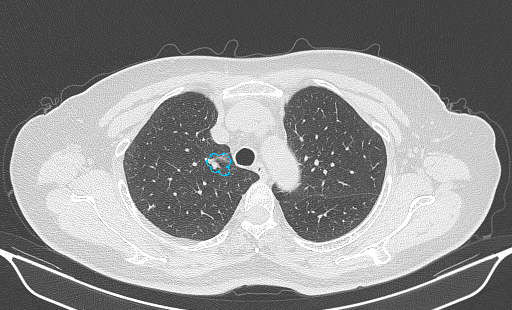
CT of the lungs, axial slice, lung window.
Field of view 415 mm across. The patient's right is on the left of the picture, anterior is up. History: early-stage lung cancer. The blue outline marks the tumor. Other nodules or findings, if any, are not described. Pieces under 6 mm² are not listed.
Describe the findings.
Nodule within the upper right lung, about 20 x 17 mm in this plane. This is the known early-stage lung cancer.